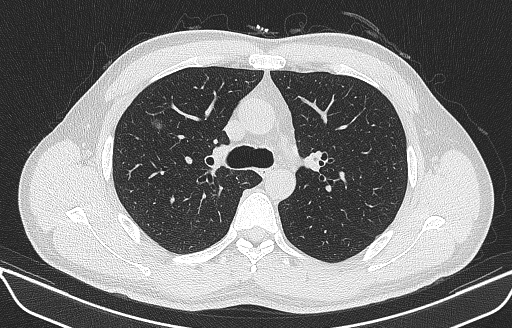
CT of the lungs, transverse slice, lung window settings.
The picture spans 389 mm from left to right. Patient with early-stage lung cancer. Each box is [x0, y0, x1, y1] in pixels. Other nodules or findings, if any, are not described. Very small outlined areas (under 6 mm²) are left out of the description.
This slice shows a nodule within the right lung, with aerated lung around it, anteriorly, about 10 by 9 mm. Position: [151, 118, 162, 128]. In keeping with the known early-stage lung cancer.